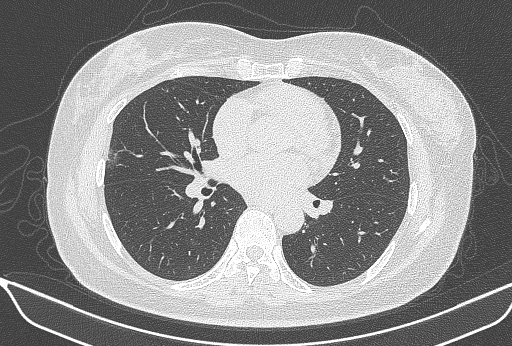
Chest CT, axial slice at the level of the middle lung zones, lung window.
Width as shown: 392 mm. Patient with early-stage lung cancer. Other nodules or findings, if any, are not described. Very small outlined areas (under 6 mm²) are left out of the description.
- Findings: A nodule is seen in the mid right lung; it measures about 17 x 12 mm here.
- Impression: This is the known early-stage lung cancer.